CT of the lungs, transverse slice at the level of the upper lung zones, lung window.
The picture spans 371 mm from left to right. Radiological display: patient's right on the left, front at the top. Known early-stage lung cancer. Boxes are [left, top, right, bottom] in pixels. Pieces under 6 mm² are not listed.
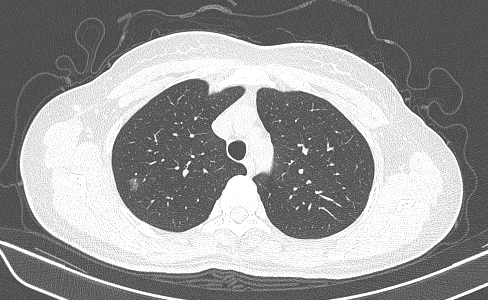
FINDINGS: There is a nodule in the upper right lung, surrounded by aerated lung, measuring about 12 x 11 mm on this slice. It lies within [128, 177, 142, 191].
IMPRESSION: This is the known early-stage lung cancer.